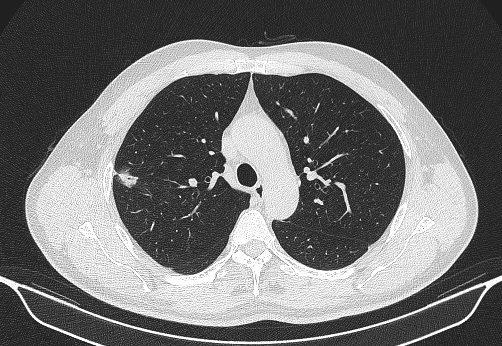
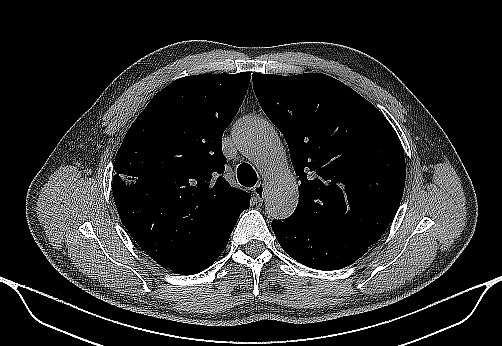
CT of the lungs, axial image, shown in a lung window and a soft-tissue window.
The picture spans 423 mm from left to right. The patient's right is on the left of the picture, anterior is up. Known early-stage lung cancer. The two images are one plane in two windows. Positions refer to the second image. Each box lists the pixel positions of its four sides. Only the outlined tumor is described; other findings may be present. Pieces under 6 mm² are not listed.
Description: This slice shows a solid nodule in the right lung, surrounded by aerated lung, about 2.0 x 1.4 cm. It lies within left=117, top=171, right=139, bottom=188.
Conclusion: This is the known early-stage lung cancer.